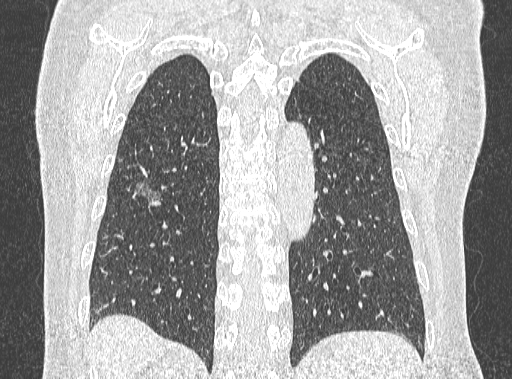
Chest CT, coronal reformatted image, lung window (level -600, width 1600 HU).
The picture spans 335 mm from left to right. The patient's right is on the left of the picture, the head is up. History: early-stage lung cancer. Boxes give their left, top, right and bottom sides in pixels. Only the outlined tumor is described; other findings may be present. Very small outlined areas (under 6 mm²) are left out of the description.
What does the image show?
Nodule in the mid right lung, surrounded by aerated lung, about 2.0 x 1.3 cm in this plane. This is the known early-stage lung cancer.
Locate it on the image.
Location on the image: left=137, top=183, right=160, bottom=205.